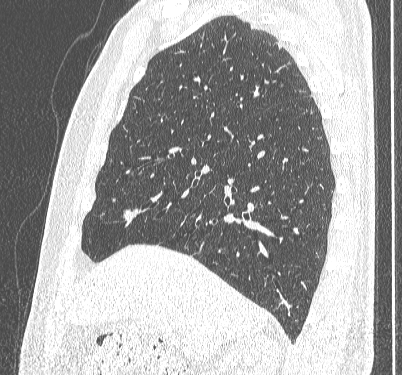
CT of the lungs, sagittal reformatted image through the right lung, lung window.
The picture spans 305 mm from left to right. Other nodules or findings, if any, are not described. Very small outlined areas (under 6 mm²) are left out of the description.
There is a nodule in the right lung, surrounded by aerated lung, toward the front, measuring about 18 by 14 mm on this plane. Primary lung cancer should be considered.